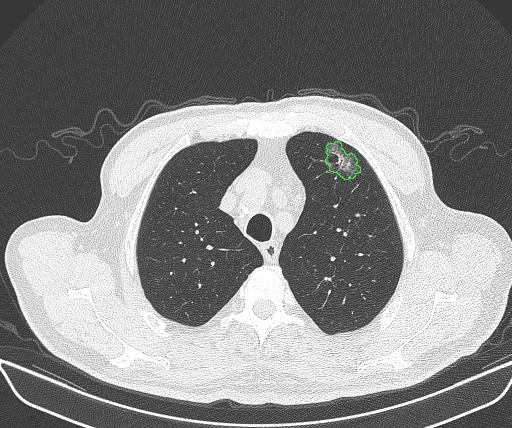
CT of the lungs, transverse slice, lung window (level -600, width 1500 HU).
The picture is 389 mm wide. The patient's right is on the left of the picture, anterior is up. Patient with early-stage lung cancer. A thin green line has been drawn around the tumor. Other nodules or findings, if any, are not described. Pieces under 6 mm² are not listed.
Mass in the upper left lung, surrounded by aerated lung, toward the front, about 3.1 x 2.1 cm in this plane. In keeping with the known early-stage lung cancer.